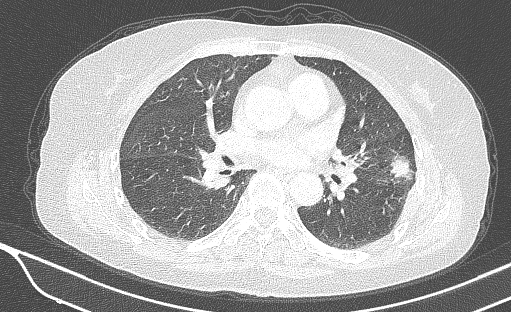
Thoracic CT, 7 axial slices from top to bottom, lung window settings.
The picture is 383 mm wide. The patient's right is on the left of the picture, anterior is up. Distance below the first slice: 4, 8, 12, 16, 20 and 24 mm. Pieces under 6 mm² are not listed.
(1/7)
A lesion is seen within the mid left lung, with aerated lung around it; it measures about 24 x 18 mm here.
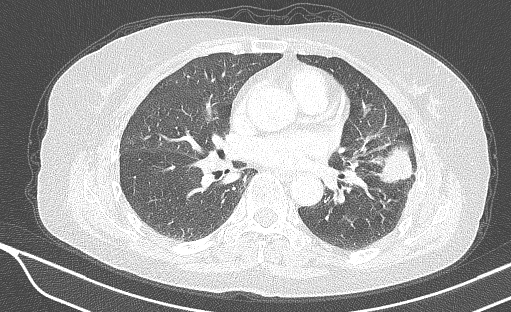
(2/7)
There is a solid mass in the mid left lung, measuring about 3.1 x 2.6 cm on this slice.
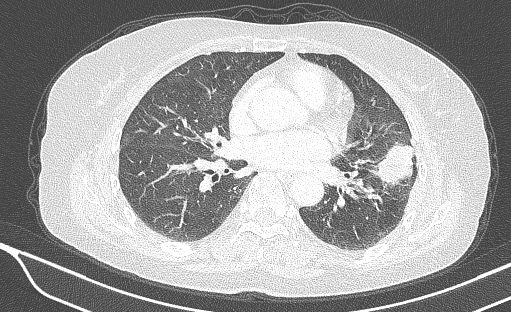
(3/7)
This slice shows a solid mass within the left lung, about 34 x 28 mm.
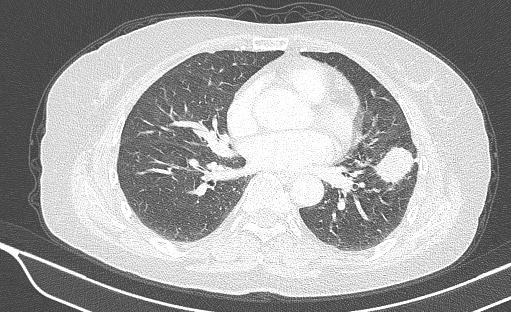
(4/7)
Solid mass in the left lung, surrounded by aerated lung, about 3.2 x 2.5 cm in this plane.
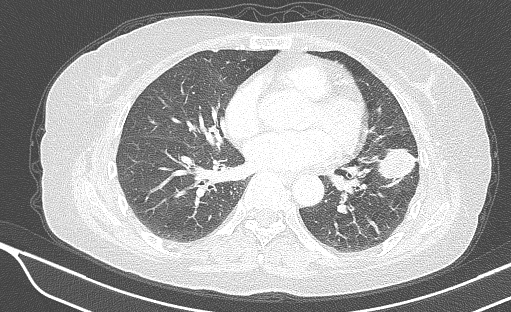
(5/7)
At this level it is about 32 by 22 mm.
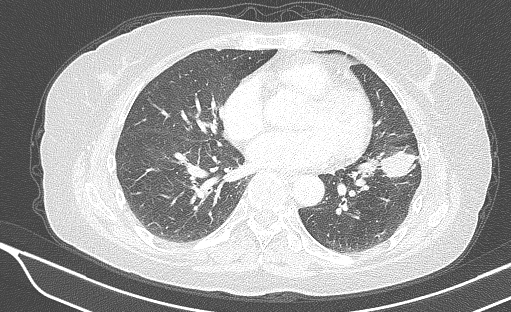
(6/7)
There is a solid lesion in the lower left lung, surrounded by aerated lung, measuring about 29 x 21 mm on this slice.
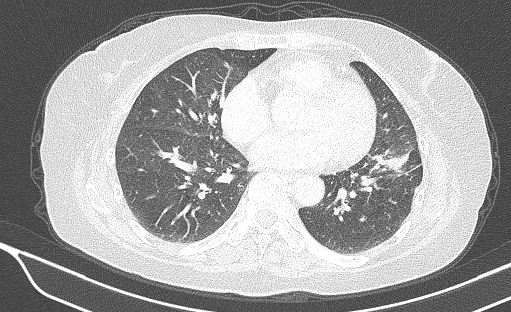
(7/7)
There is a lesion in the lower left lung, measuring about 18 x 14 mm on this slice. This slice lies near the lower end of the tumor.
Summary: Solid mass measuring 34 by 28 mm on its widest slice and 33 mm from top to bottom, volume about 12 mL. Primary lung cancer should be considered.